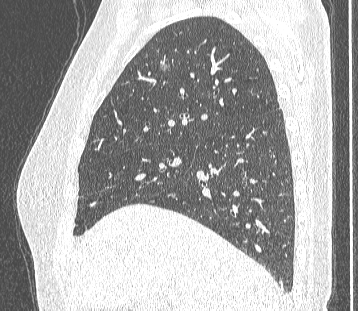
CT of the lungs, sagittal reformatted image through the right lung, lung window.
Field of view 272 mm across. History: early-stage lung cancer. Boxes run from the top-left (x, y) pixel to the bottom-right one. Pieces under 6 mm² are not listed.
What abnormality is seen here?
There is a nodule within the upper right lung, with aerated lung around it, anteriorly, measuring about 7 x 5 mm on this plane. This plane passes near the tumor's edge.
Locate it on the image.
Location on the image: (162, 63) to (168, 70).